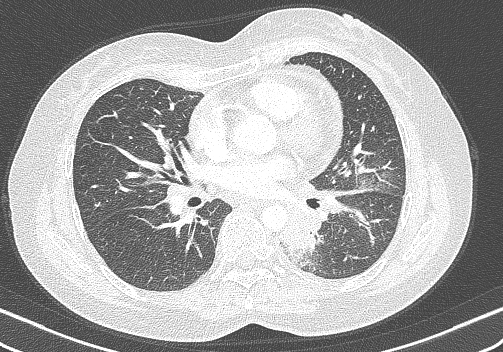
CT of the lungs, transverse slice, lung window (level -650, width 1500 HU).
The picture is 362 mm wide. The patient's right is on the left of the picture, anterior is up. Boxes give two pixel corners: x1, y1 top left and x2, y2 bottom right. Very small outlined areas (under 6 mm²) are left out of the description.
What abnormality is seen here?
Solid mass within the left lung, toward the back, about 34 x 26 mm in this plane. Concerning for primary lung cancer.
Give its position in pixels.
Its bounding box is x1=281 y1=208 x2=317 y2=252.